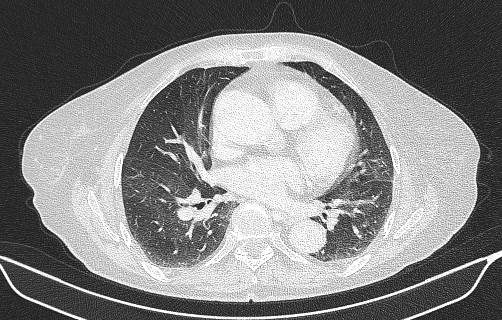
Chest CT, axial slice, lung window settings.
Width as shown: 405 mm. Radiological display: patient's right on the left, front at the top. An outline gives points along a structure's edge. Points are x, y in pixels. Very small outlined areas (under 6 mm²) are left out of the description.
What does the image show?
A nodule is seen in the right lung; it measures about 12 x 8 mm here. This slice lies near the upper end of the tumor.
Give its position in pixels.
Outline: (189, 143) (197, 148) (198, 151) (196, 154) (194, 155) (191, 154) (187, 149) (186, 146).